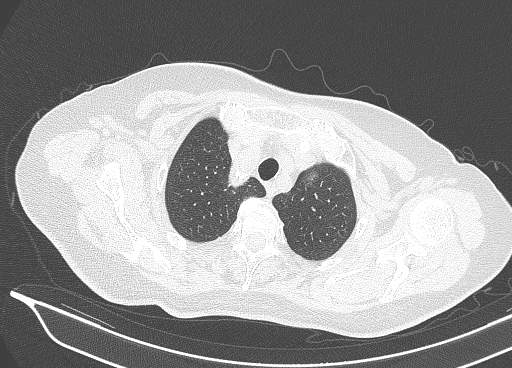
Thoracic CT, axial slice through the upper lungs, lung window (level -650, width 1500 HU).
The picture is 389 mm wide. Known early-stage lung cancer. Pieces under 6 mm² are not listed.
- Findings: Ground-glass nodule within the upper left lung, about 16 x 12 mm in this plane.
- Impression: In keeping with the known early-stage lung cancer.